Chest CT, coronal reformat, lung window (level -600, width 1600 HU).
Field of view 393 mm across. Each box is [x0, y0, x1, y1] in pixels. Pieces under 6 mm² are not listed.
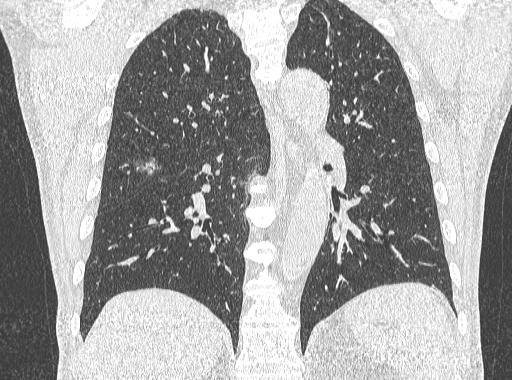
{"findings": "A nodule is seen in the mid right lung, surrounded by aerated lung; it measures about 2.1 x 1.7 cm here.", "position": "It lies within [136, 159, 161, 176].", "impression": "Suspicious for primary lung cancer."}